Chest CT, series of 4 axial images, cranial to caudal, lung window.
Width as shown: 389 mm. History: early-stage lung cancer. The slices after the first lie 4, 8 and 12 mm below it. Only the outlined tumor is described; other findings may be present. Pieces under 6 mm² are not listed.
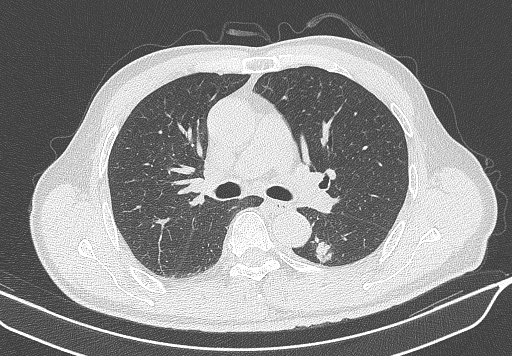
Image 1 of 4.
Solid nodule within the mid left lung, with aerated lung around it, toward the back, about 16 by 14 mm in this plane.
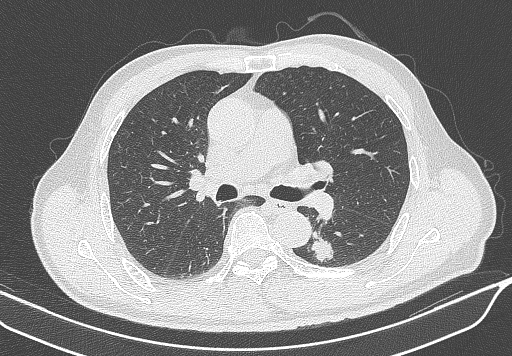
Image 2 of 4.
It measures about 19 x 17 mm on this slice.
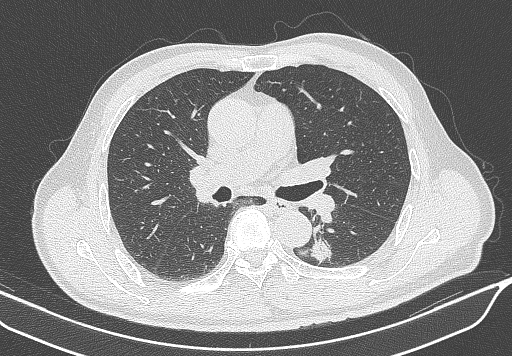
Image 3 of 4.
The solid nodule measures about 17 by 16 mm here.
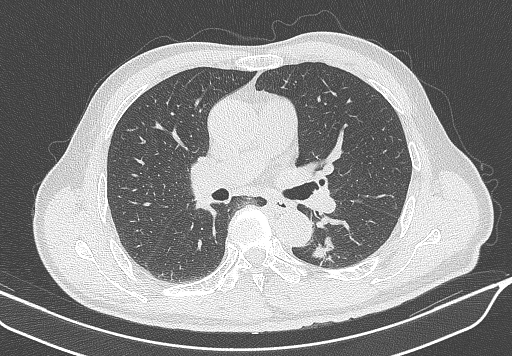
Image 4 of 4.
At this level it is about 18 by 16 mm.
Summary: The solid nodule measures 19 by 17 mm at its widest and spans 21 mm craniocaudally. This is the known early-stage lung cancer.